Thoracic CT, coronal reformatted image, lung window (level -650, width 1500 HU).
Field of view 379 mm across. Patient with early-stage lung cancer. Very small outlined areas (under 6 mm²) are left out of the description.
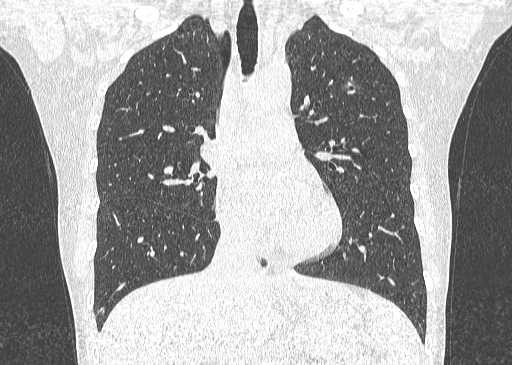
FINDINGS: There is a nodule within the upper left lung, with aerated lung around it, measuring about 15 by 13 mm on this plane.
Conclusion: In keeping with the known early-stage lung cancer.